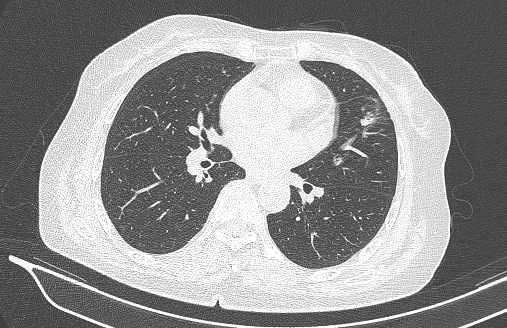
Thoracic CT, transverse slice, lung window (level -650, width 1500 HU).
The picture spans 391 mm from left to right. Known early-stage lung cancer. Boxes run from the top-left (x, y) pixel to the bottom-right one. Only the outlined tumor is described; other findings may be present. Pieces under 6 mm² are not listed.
This slice shows a nodule within the left lung, with aerated lung around it, about 16 x 13 mm. Its bounding box is (359, 111) to (379, 126). This is the known early-stage lung cancer.